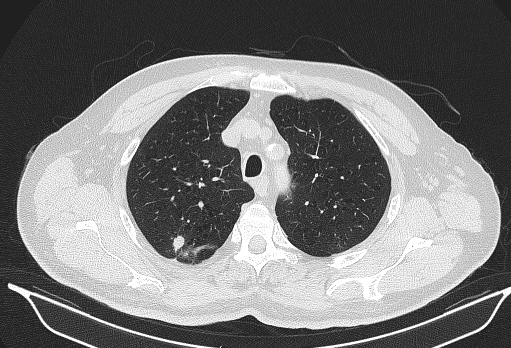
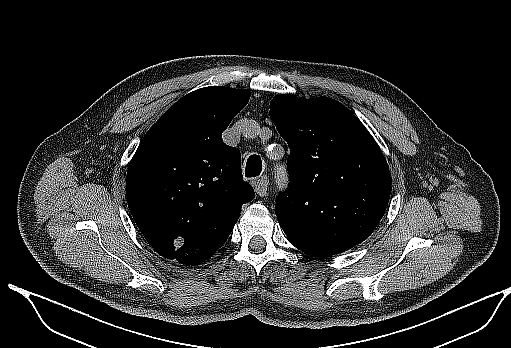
Chest CT, transverse slice, shown in a lung window and a soft-tissue window.
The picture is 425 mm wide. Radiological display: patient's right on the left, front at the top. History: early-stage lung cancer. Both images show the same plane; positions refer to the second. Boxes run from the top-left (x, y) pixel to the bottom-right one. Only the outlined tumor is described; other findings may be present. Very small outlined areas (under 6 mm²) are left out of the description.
- Findings: There is a nodule within the upper right lung, with aerated lung around it, posteriorly, measuring about 15 x 12 mm on this slice.
- Position: It lies within (172, 236) to (185, 253).
- Impression: In keeping with the known early-stage lung cancer.